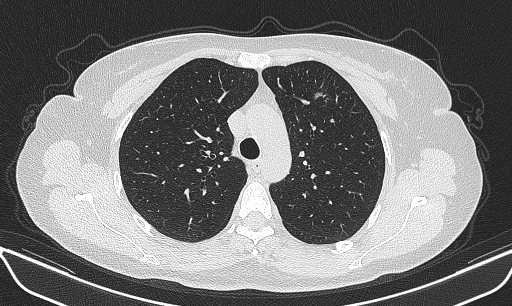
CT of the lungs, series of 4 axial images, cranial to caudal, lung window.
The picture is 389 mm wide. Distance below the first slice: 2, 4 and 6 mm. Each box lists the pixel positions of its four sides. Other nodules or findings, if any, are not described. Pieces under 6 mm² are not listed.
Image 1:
A nodule is seen in the upper left lung, surrounded by aerated lung, toward the front; it measures about 1.2 x 1.0 cm here. It lies within left=313, top=89, right=327, bottom=103.
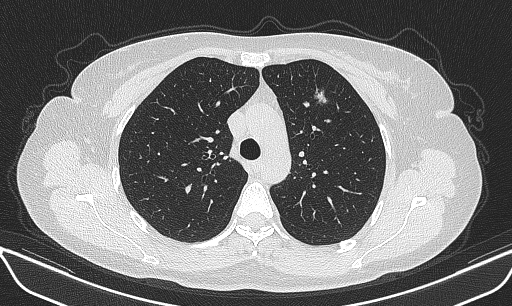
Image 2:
It measures about 1.4 x 1.1 cm on this slice. Its bounding box is left=314, top=88, right=328, bottom=104.
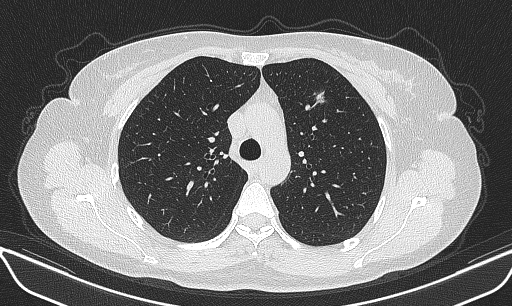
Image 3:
At this level it is about 1.2 x 1.1 cm. Its bounding box is left=314, top=89, right=327, bottom=104.
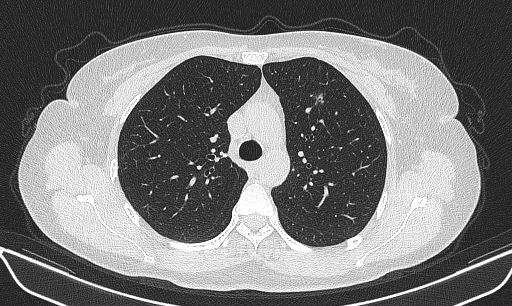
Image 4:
There is a nodule within the left lung, with aerated lung around it, toward the front, measuring about 1.1 x 1.0 cm on this slice. Position: left=313, top=92, right=325, bottom=105.
Conclusion: Nodule measuring 14 x 11 mm on its widest slice and 13 mm from top to bottom, volume about 0.88 mL. Suspicious for primary lung cancer.